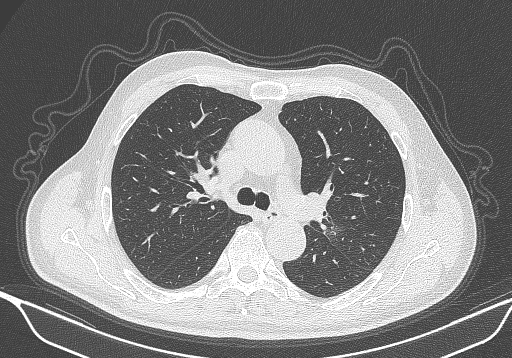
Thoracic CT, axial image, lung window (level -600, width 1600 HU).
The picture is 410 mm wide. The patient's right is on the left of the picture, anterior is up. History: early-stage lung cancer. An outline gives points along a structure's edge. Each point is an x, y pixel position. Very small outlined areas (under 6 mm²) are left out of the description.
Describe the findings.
There is a lesion within the left lung, with aerated lung around it, toward the back, measuring about 18 x 10 mm on this slice. This slice lies near the lower end of the tumor.
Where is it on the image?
Its edge follows (336, 228) (340, 232) (335, 237) (336, 245) (332, 249) (329, 247) (333, 242) (329, 238) (330, 235) (328, 233) (328, 231) (330, 229).